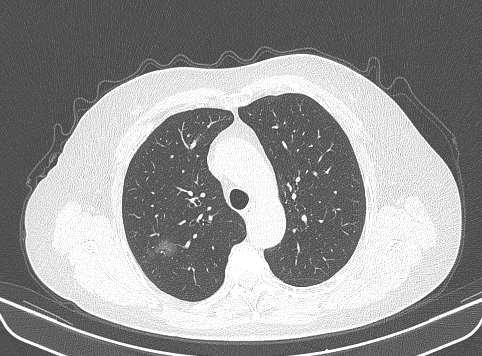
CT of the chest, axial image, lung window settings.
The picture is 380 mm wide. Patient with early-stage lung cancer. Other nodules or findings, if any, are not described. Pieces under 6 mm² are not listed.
- Findings: A nodule is seen in the upper right lung, surrounded by aerated lung, posteriorly; it measures about 2.0 x 1.3 cm here.
- Impression: This is the known early-stage lung cancer.